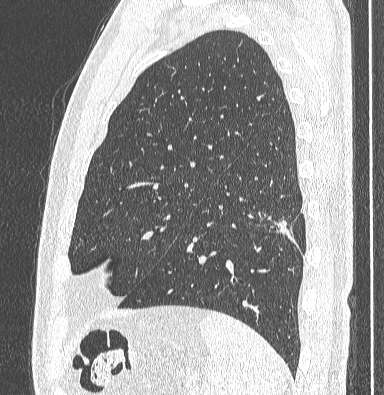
CT of the chest, sagittal reformat of the left lung, lung window (level -650, width 1500 HU).
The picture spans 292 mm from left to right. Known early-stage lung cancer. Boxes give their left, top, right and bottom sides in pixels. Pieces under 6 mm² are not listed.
On this image: Nodule in the left lung, surrounded by aerated lung, posteriorly, about 20 by 16 mm in this plane. Position: left=271, top=218, right=296, bottom=236.
Summary: In keeping with the known early-stage lung cancer.